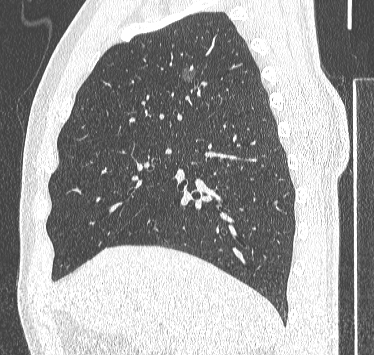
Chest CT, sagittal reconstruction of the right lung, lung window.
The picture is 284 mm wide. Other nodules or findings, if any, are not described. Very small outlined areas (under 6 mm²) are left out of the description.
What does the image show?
A nodule is seen in the upper right lung, surrounded by aerated lung; it measures about 1.7 x 1.3 cm here. Concerning for primary lung cancer.